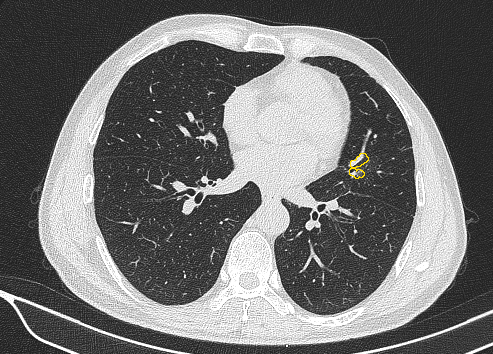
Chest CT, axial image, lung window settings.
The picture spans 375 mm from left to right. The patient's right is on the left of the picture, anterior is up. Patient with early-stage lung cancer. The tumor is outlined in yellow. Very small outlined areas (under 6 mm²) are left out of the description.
{"findings": "Two separate areas of tumor are outlined on this slice. The tumor lies within the left lung, with aerated lung around it. Part 1 measures about 14 by 8 mm. Part 2 measures about 11 by 6 mm. The tumor is larger on the slices below."}